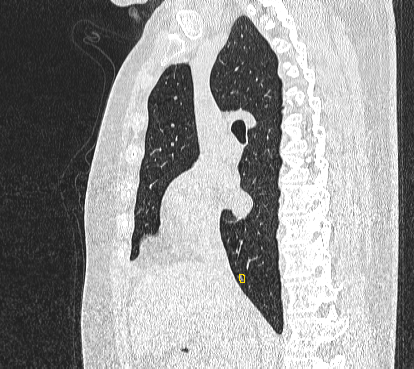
CT of the lungs, sagittal reformatted image through the right lung, lung window.
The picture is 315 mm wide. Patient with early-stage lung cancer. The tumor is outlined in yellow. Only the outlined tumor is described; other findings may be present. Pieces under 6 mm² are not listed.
On this image: A nodule is seen within the lower right lung; it measures about 6 by 4 mm here. Only the margin of the tumor lies in this plane.